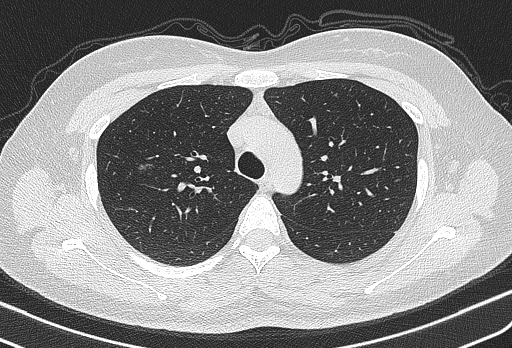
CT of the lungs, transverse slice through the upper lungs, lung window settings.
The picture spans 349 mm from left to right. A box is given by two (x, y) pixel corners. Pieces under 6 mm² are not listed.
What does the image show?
There is a nodule in the upper right lung, surrounded by aerated lung, measuring about 12 by 11 mm on this slice. Concerning for primary lung cancer.
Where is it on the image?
Its bounding box is (138, 162)-(153, 175).